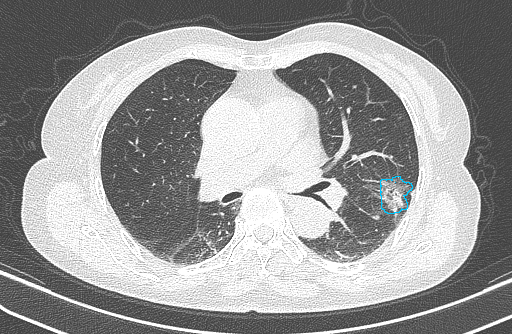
Thoracic CT, transverse slice through the mid lungs, lung window (level -650, width 1500 HU).
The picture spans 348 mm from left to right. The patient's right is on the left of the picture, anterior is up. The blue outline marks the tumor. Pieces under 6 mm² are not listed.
Description: A nodule is seen in the mid left lung; it measures about 26 by 22 mm here.
Impression: Suspicious for primary lung cancer.